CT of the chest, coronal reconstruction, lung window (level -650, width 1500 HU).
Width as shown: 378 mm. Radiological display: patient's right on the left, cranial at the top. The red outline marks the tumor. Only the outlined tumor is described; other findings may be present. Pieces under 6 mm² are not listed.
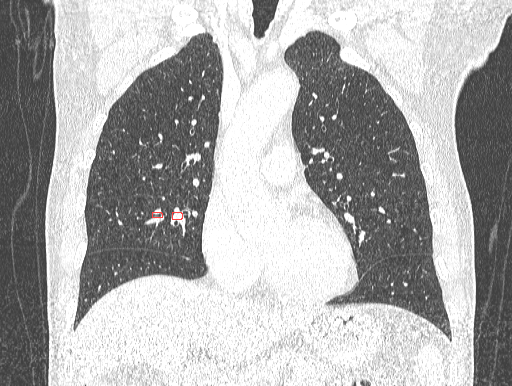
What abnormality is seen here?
Two separate areas of tumor are outlined on this plane. The tumor lies in the lower right lung. Part 1 measures about 7 x 6 mm. Part 2 measures about 7 x 5 mm. Only the margin of the tumor lies in this plane.